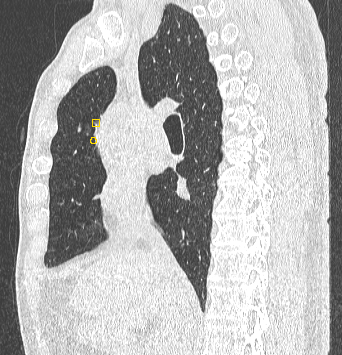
Chest CT, sagittal reconstruction of the right lung, lung window.
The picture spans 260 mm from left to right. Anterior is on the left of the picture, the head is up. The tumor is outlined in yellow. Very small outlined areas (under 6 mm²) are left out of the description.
Two separate areas of tumor are outlined on this plane. The tumor lies within the mid right lung, anteriorly. Part 1 measures about 6 x 6 mm. Part 2 measures about 4 x 4 mm. This plane passes near the tumor's edge.